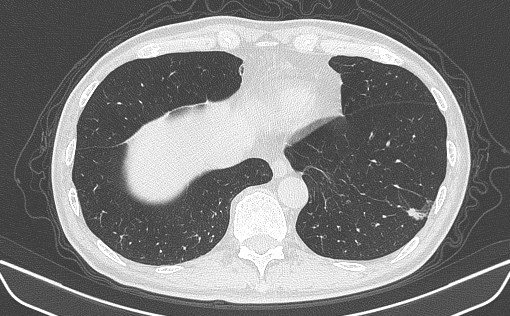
Thoracic CT, transverse slice, lung window (level -600, width 1600 HU).
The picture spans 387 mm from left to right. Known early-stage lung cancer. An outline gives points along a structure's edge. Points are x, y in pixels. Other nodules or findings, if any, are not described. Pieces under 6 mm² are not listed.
Description: Nodule within the lower left lung, with aerated lung around it, toward the back, about 13 by 8 mm in this plane. The tumor is larger on the slices above. Its edge follows 410,208 413,208 417,212 421,213 422,217 419,219 411,217 408,213 408,210.